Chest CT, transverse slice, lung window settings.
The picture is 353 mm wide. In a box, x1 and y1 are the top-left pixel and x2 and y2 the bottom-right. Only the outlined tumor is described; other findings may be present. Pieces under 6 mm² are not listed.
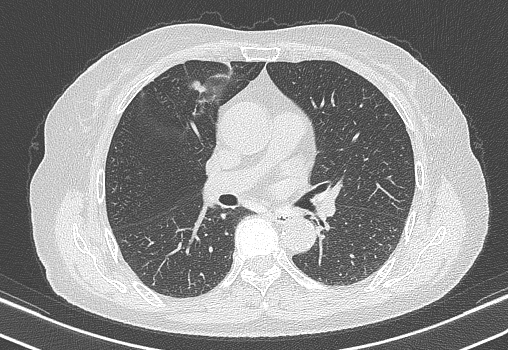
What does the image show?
Two separate areas of tumor are outlined on this slice. The tumor lies within the mid right lung, with aerated lung around it, toward the front. Part 1 measures about 11 by 8 mm. Part 2 measures about 6 x 4 mm. This slice lies near the lower end of the tumor.
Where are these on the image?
Part 1. Location on the image: x1=191 y1=80 x2=203 y2=93. Part 2. Location on the image: x1=195 y1=97 x2=201 y2=103.